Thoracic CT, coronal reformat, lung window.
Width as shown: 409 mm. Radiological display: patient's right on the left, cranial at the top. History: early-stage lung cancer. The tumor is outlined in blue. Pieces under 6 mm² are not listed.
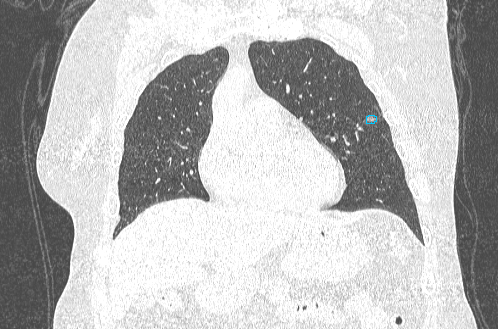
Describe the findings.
There is a nodule within the mid left lung, with aerated lung around it, measuring about 9 by 7 mm on this plane. Only the margin of the tumor lies in this plane.